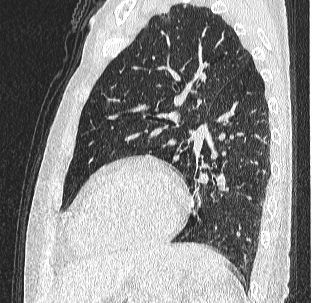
CT of the chest, sagittal reformat of the left lung, lung window (level -500, width 1400 HU).
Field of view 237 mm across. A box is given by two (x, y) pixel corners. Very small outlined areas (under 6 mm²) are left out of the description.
Findings: This plane shows a nodule in the upper left lung, about 12 by 10 mm. Position: (160, 13)-(173, 24).
Impression: Primary lung cancer should be considered.